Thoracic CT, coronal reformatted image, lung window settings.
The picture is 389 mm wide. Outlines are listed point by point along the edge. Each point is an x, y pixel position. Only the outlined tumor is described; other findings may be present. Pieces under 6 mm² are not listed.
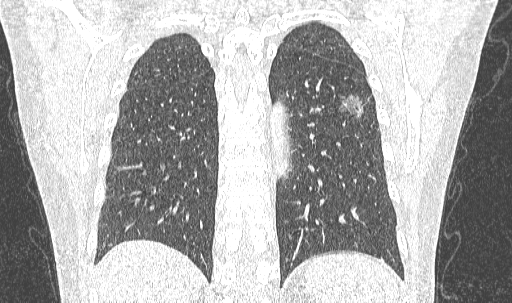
Description: There is a nodule within the mid left lung, with aerated lung around it, measuring about 22 by 20 mm on this plane. Outline: 350,93 355,93 355,95 359,99 365,100 367,104 362,109 362,114 359,120 357,120 355,117 352,120 350,113 347,112 346,110 343,110 342,108 343,101 350,95.
Summary: Primary lung cancer should be considered.